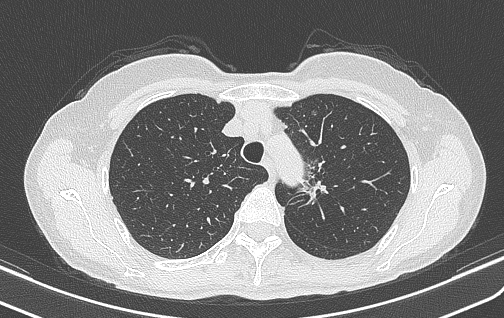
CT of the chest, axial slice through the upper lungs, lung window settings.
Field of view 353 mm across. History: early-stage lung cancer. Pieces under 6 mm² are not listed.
Description: This slice shows a mass in the upper left lung, about 3.2 x 2.2 cm.
IMPRESSION: In keeping with the known early-stage lung cancer.